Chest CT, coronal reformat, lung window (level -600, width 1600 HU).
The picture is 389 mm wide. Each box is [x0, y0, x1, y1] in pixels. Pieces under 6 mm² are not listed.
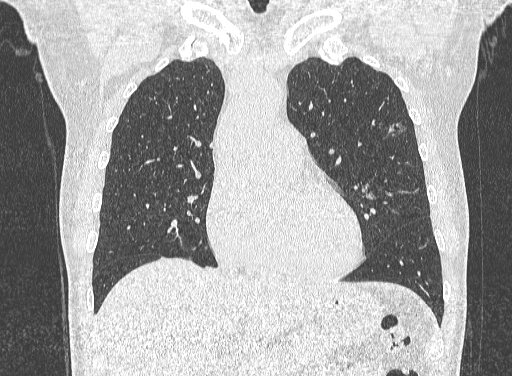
This plane shows a nodule in the mid left lung, surrounded by aerated lung, about 1.6 x 1.3 cm. It lies within [388, 120, 405, 139]. Primary lung cancer should be considered.